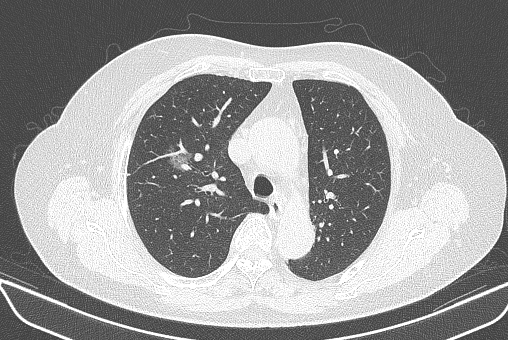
CT of the chest, axial slice at the level of the upper lung zones, lung window settings.
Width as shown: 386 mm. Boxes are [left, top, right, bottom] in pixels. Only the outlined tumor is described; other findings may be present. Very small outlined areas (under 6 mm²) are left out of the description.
This slice shows a nodule within the upper right lung, with aerated lung around it, about 2.4 x 1.8 cm. It lies within [168, 146, 194, 172]. Primary lung cancer should be considered.